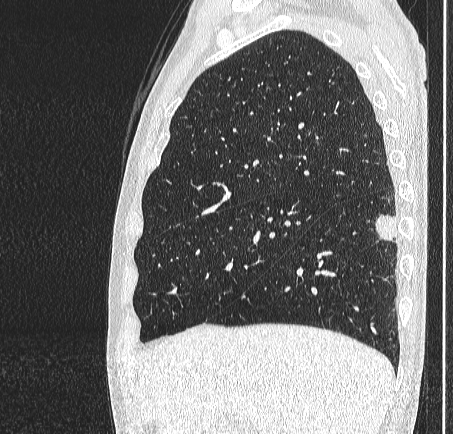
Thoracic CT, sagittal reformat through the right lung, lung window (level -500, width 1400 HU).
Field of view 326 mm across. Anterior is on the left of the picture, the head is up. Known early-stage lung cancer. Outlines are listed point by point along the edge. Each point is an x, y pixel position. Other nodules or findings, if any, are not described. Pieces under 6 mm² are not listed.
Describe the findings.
Solid nodule within the right lung, toward the back, about 2.3 x 2.1 cm in this plane. In keeping with the known early-stage lung cancer.
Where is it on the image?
Its edge follows 378,213 382,213 384,216 388,216 390,220 391,218 394,217 398,218 398,231 396,232 395,238 393,240 387,241 384,238 383,240 381,240 375,234 375,231 373,229 373,221 376,219.